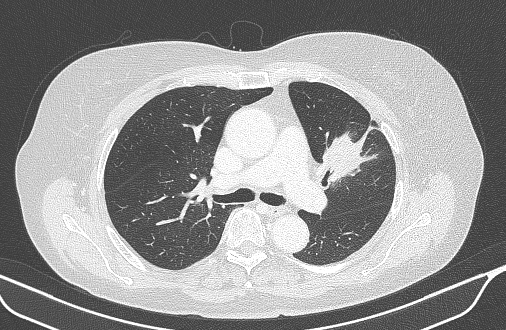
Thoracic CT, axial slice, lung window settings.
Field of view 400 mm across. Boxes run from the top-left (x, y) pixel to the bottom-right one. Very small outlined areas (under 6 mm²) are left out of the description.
- Findings: There is a solid mass in the left lung, measuring about 35 by 33 mm on this slice.
- Position: (322, 134) to (361, 176).
- Impression: Concerning for primary lung cancer.